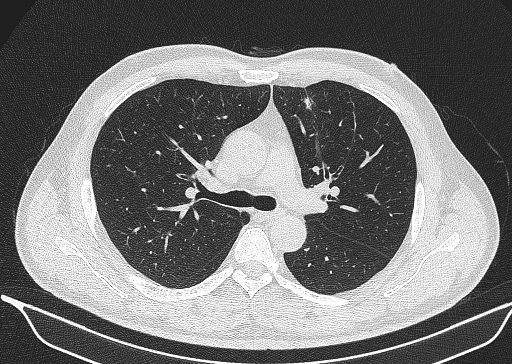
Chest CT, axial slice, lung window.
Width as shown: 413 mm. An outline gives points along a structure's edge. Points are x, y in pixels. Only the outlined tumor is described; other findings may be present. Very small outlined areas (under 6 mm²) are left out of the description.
FINDINGS: There is a nodule in the left lung, surrounded by aerated lung, toward the front, measuring about 14 x 10 mm on this slice. Its outline runs through 309,96 312,97 316,103 315,105 316,108 313,111 306,108 305,106 306,104 303,102 304,98.
Summary: Concerning for primary lung cancer.